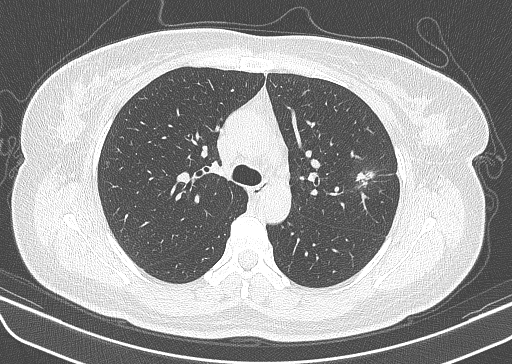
CT of the chest, transverse slice, lung window.
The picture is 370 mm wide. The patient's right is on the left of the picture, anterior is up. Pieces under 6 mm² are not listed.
Findings: There is a nodule in the left lung, surrounded by aerated lung, measuring about 19 by 14 mm on this slice.
IMPRESSION: Suspicious for primary lung cancer.